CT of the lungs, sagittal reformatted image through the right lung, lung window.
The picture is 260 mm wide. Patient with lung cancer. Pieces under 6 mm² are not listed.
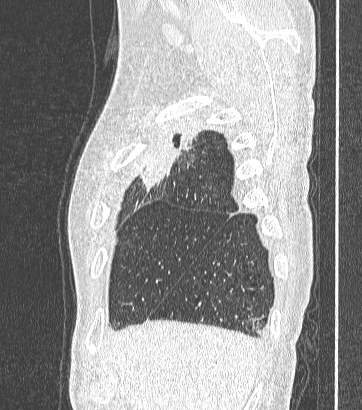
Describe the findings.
Mass in the mid right lung, about 57 x 23 mm in this plane. This is the known lung cancer.